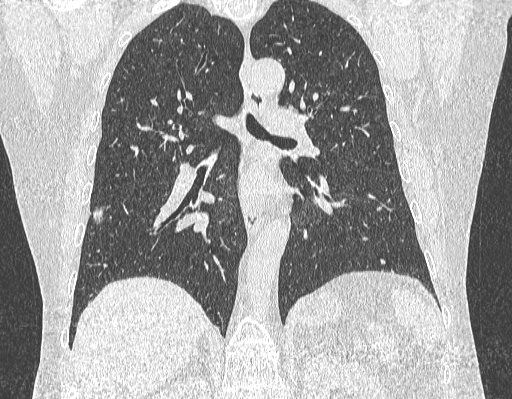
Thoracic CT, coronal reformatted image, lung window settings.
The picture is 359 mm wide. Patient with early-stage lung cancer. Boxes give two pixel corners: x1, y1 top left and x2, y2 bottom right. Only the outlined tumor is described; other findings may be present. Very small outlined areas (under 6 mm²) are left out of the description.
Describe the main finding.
There is a nodule in the right lung, surrounded by aerated lung, measuring about 15 by 10 mm on this plane. In keeping with the known early-stage lung cancer.
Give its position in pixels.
Location on the image: x1=93 y1=207 x2=104 y2=226.